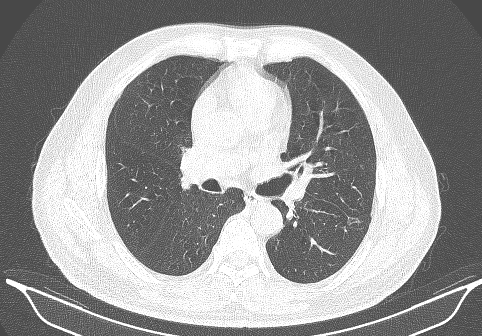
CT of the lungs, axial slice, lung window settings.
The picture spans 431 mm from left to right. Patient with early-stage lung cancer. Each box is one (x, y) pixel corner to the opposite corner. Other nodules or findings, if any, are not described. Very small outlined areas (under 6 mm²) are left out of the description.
FINDINGS: There is a nodule in the mid left lung, surrounded by aerated lung, posteriorly, measuring about 15 by 10 mm on this slice. It lies within (346, 217) to (361, 227).
Impression: In keeping with the known early-stage lung cancer.